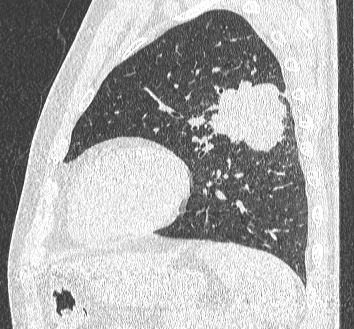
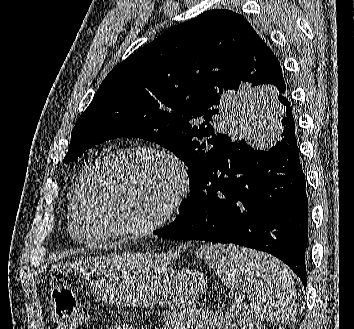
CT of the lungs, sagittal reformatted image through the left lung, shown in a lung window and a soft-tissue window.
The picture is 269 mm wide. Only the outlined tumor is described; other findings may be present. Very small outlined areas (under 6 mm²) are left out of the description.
{"findings": "There is a solid mass within the mid left lung, with aerated lung around it, toward the back, measuring about 6.2 x 6.0 cm on this plane.", "appearance": "It has a median density of about 20 HU.", "impression": "Primary lung cancer should be considered."}